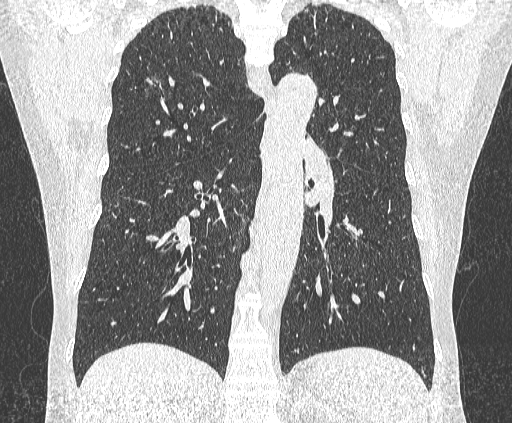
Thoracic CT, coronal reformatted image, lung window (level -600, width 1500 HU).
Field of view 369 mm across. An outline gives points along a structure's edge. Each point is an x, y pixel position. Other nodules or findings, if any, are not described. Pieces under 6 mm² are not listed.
On this image: This plane shows a nodule in the upper right lung, surrounded by aerated lung, about 12 by 10 mm. Its edge follows (152, 74) (158, 76) (158, 78) (161, 80) (161, 84) (158, 88) (155, 88) (153, 85) (149, 84) (149, 80).
Summary: Concerning for primary lung cancer.